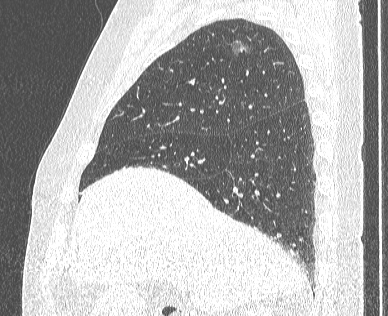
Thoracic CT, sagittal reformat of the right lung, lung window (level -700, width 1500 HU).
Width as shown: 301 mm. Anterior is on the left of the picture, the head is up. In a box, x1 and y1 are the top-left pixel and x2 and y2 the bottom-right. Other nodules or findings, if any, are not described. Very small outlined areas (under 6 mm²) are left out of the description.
- Findings: There is a ground-glass nodule in the upper right lung, surrounded by aerated lung, measuring about 1.5 x 1.4 cm on this plane.
- Position: x1=233 y1=37 x2=249 y2=54.
- Impression: Suspicious for primary lung cancer.